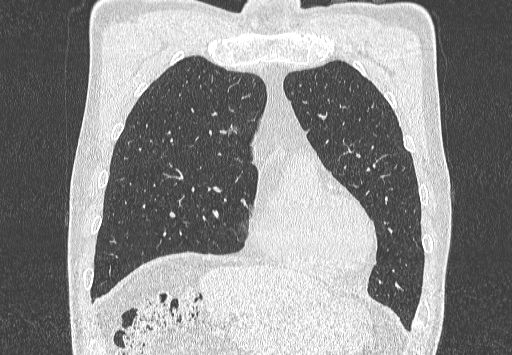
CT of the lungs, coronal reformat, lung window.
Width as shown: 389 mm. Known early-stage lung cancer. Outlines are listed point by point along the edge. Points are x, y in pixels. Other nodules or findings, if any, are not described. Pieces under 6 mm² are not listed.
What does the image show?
There is a nodule in the mid right lung, measuring about 14 x 9 mm on this plane. This plane passes near the tumor's edge.
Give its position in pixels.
Its edge follows 222,128 237,128 237,133 228,133 227,135 223,136 221,135.